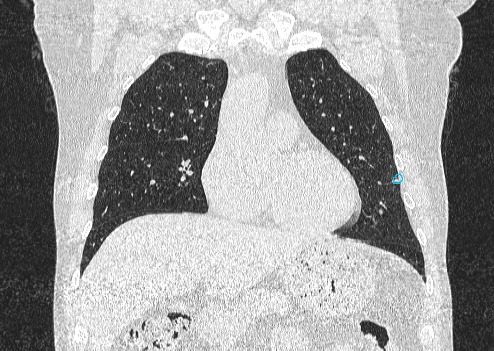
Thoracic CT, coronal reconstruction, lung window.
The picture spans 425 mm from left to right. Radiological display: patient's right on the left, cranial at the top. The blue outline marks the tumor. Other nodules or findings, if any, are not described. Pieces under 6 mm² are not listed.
Nodule within the left lung, about 8 x 6 mm in this plane. This plane passes near the tumor's edge.